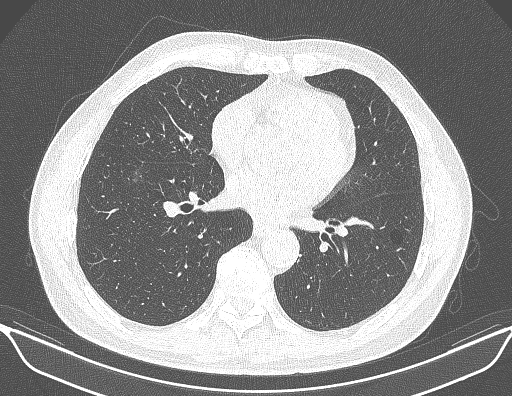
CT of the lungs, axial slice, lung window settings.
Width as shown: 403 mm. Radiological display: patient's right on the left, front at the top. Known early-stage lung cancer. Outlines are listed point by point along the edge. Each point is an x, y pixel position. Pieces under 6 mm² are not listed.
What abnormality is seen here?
Nodule within the right lung, with aerated lung around it, about 2.4 x 1.1 cm in this plane. In keeping with the known early-stage lung cancer.
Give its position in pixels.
Outline: (135, 165) (137, 165) (137, 167) (141, 170) (140, 194) (140, 190) (137, 187) (134, 188) (129, 180) (131, 173) (134, 172) (136, 169).